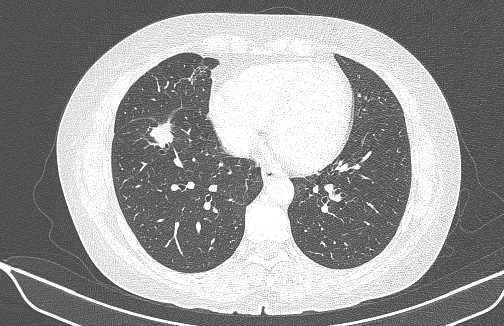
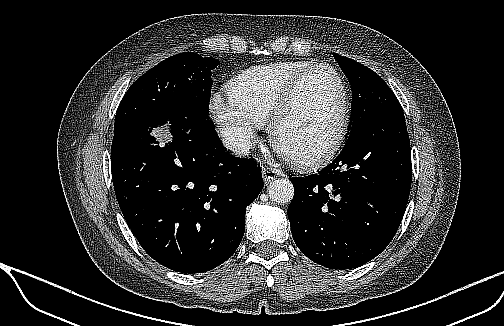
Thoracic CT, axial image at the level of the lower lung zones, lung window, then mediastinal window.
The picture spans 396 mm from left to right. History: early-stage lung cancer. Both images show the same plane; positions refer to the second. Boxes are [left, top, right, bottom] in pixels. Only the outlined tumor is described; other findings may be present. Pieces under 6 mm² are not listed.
Solid nodule in the lower right lung, surrounded by aerated lung, about 22 x 20 mm in this plane. It has a median CT number of about 25 HU. It lies within [151, 122, 177, 148]. In keeping with the known early-stage lung cancer.